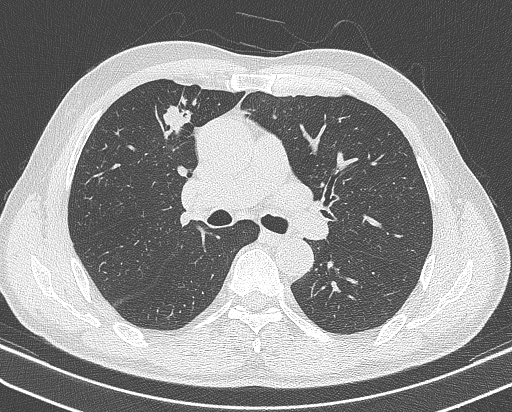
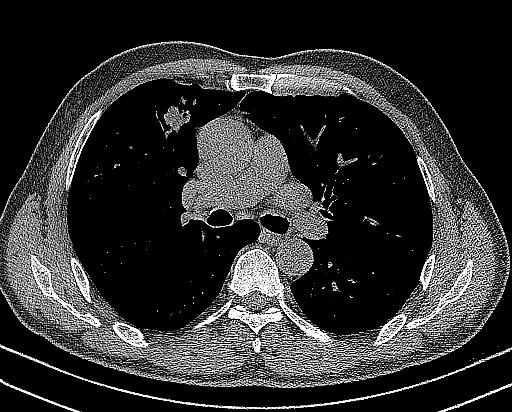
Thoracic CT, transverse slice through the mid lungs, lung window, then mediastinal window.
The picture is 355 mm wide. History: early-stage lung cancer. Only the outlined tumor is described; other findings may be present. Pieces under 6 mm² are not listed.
Solid mass in the mid right lung, surrounded by aerated lung, toward the front, about 3.1 x 1.9 cm in this plane. This is the known early-stage lung cancer.